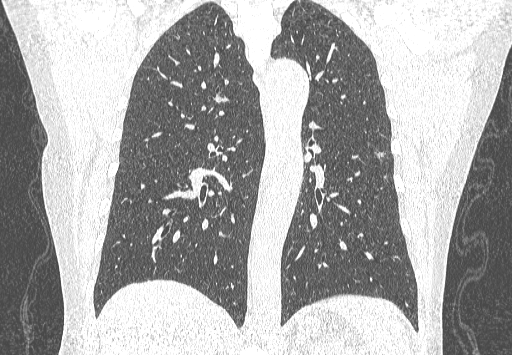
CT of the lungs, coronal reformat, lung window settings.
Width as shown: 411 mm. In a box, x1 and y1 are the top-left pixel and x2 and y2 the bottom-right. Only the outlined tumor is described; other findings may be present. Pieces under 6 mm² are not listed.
- Findings: This plane shows a nodule within the mid left lung, with aerated lung around it, about 1.2 x 1.1 cm.
- Position: Its bounding box is x1=373 y1=147 x2=385 y2=158.
- Impression: Concerning for primary lung cancer.